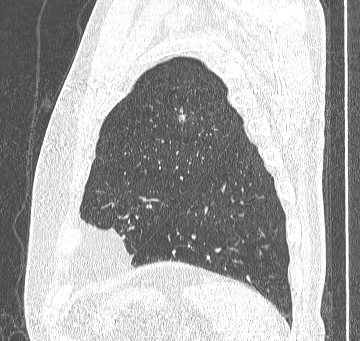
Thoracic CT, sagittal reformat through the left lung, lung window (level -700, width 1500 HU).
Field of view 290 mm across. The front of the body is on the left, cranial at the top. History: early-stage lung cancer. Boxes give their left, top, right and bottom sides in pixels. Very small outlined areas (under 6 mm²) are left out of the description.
{"findings": "This plane shows a nodule in the left lung, surrounded by aerated lung, about 13 by 8 mm.", "position": "It lies within left=179, top=107, right=186, bottom=122.", "impression": "In keeping with the known early-stage lung cancer."}